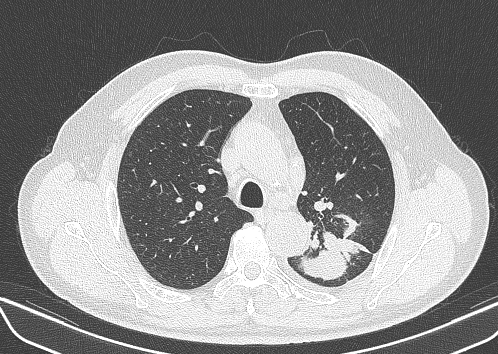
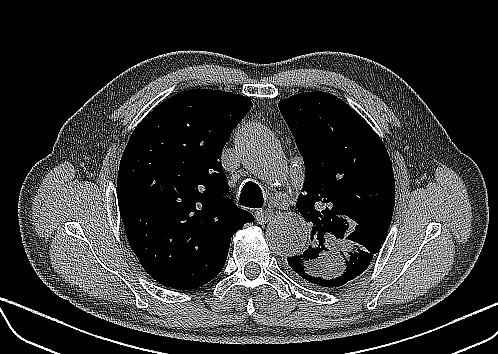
Thoracic CT, axial slice, lung window, then mediastinal window.
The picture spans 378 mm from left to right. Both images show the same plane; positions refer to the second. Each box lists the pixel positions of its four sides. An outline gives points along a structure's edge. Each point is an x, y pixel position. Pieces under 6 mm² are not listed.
FINDINGS: The outlined tumor is cut in two separate parts on this slice. The tumor lies within the upper left lung, toward the back. Part 1 measures about 4.4 x 2.8 cm. Part 2 measures about 5 by 3 mm. This slice lies near the upper end of the tumor. Part 1. Outline: (343, 234) (359, 247) (355, 254) (344, 253) (343, 258) (351, 261) (351, 268) (335, 279) (326, 281) (317, 274) (310, 274) (307, 269) (309, 259) (318, 257) (322, 248) (325, 249) (340, 240). Part 2. Its bounding box is left=342, top=226, right=345, bottom=230.